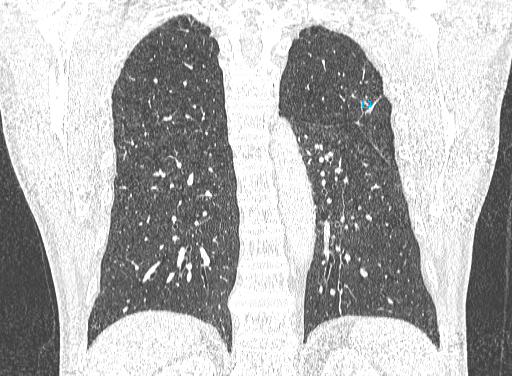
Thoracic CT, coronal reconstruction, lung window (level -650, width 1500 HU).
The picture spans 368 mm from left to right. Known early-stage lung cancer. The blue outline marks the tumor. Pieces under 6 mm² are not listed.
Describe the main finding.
Nodule in the left lung, about 6 by 5 mm in this plane. This plane passes near the tumor's edge.